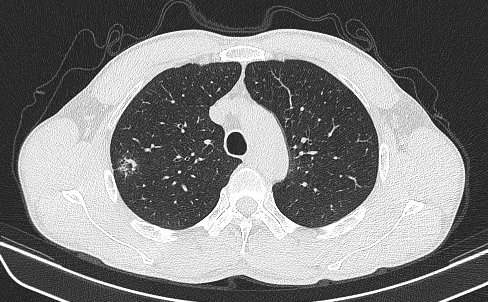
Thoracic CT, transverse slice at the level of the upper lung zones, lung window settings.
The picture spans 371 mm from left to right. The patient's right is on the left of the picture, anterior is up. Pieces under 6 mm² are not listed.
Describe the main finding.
There is a nodule within the upper right lung, with aerated lung around it, measuring about 17 x 17 mm on this slice. Suspicious for primary lung cancer.